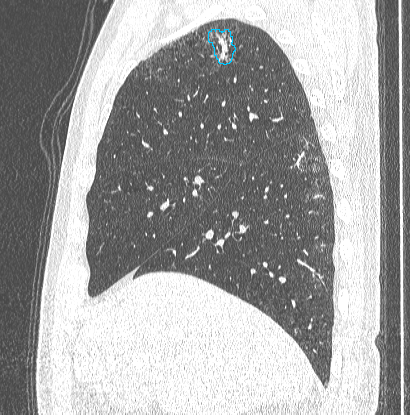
CT of the chest, sagittal reformatted image of the right lung, lung window settings.
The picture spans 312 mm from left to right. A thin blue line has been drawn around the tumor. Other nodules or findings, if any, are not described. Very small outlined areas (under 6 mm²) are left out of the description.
Findings: Nodule within the upper right lung, with aerated lung around it, about 2.8 x 1.8 cm in this plane.
Impression: Primary lung cancer should be considered.